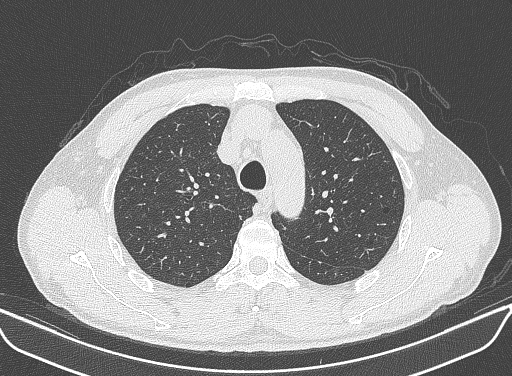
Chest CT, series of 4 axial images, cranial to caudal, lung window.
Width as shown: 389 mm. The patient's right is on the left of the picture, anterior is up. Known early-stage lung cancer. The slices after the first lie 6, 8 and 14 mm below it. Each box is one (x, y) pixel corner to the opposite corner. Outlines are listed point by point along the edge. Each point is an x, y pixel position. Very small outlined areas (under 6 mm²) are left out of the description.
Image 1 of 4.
This slice shows a nodule in the upper left lung, surrounded by aerated lung, toward the back, about 6 x 6 mm. The tumor is larger on the slices below. Its bounding box is (332, 268) to (338, 274).
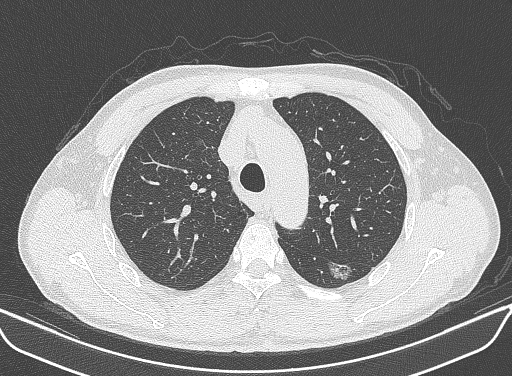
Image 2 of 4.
At this level it is about 20 by 14 mm. Its bounding box is (328, 261) to (352, 279).
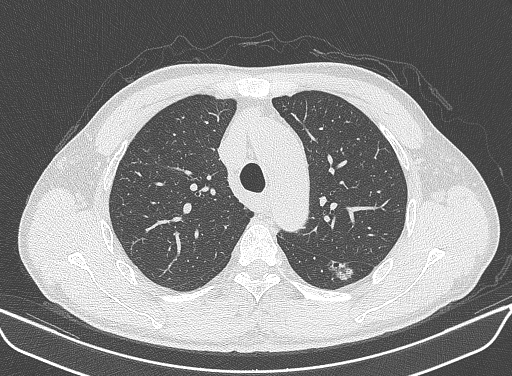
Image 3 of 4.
It measures about 22 by 15 mm on this slice. Position: (328, 261) to (353, 280).
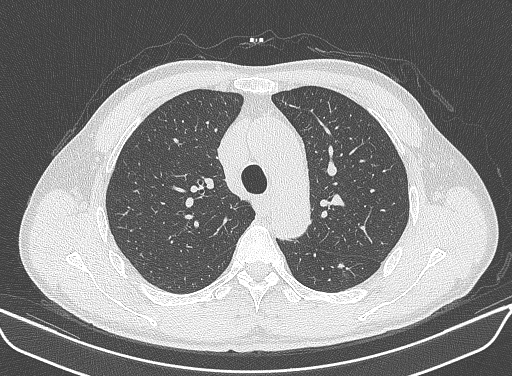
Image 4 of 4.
This slice shows a nodule within the left lung, with aerated lung around it, posteriorly, about 15 by 10 mm. Outline: 342,263 345,264 346,266 347,265 350,266 351,268 347,276 343,273 341,269 336,270 332,269 333,265.
Impression: The nodule measures 22 x 15 mm at its widest and spans 19 mm craniocaudally. In keeping with the known early-stage lung cancer.